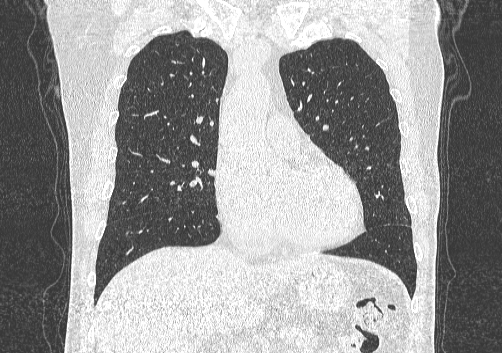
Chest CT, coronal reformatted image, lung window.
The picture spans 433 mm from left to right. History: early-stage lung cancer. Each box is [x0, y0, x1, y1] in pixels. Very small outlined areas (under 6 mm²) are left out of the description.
Pure ground-glass nodule within the lower right lung, with aerated lung around it, about 10 by 9 mm in this plane. Its bounding box is [124, 231, 134, 238]. This is the known early-stage lung cancer.